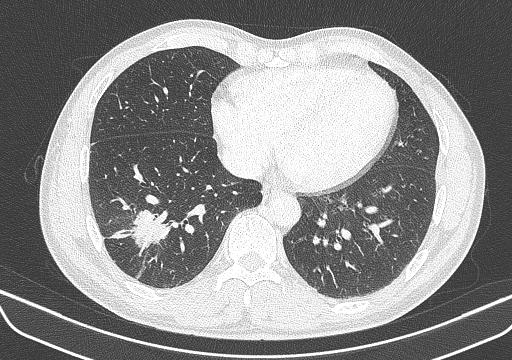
Chest CT, transverse slice through the lower lungs, lung window.
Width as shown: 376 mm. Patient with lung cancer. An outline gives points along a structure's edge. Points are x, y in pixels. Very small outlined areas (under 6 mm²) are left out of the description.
There is a lesion within the lower right lung, with aerated lung around it, toward the back, measuring about 28 by 26 mm on this slice. This slice lies near the lower end of the tumor. Its outline runs through 146,211 151,211 153,213 152,220 155,223 159,223 165,228 167,228 168,232 166,236 158,242 154,242 151,245 139,245 133,239 135,233 133,224 136,220 136,216 140,212.